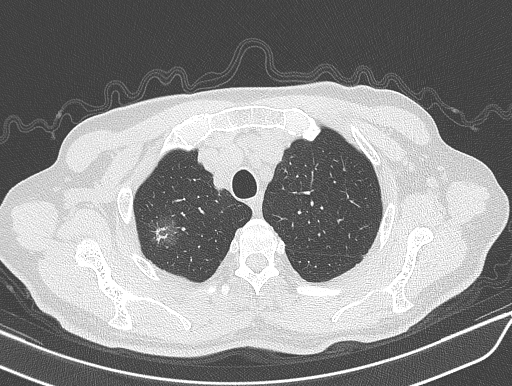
Thoracic CT, axial slice at the level of the upper lung zones, lung window.
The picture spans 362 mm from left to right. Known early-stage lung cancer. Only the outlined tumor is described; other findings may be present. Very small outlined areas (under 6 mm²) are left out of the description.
FINDINGS: There is a nodule within the upper right lung, with aerated lung around it, measuring about 2.4 x 2.3 cm on this slice.
IMPRESSION: This is the known early-stage lung cancer.